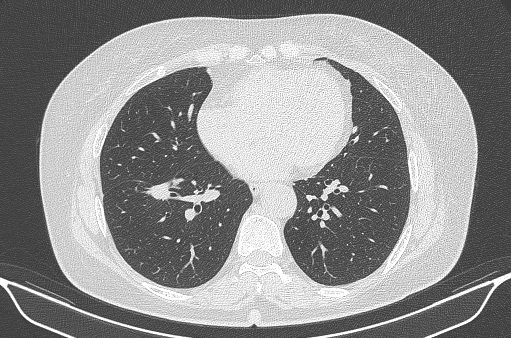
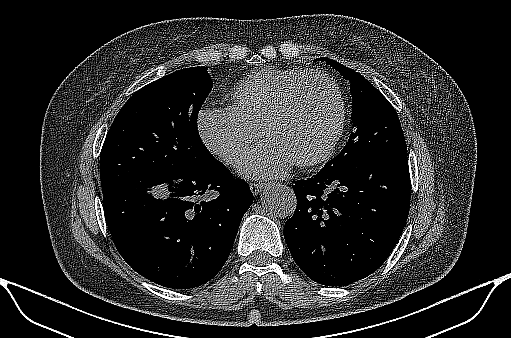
CT of the lungs, transverse slice, shown in a lung window and a soft-tissue window.
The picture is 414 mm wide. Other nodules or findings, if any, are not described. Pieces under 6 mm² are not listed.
FINDINGS: Nodule in the right lung, surrounded by aerated lung, about 23 by 19 mm in this plane.
Conclusion: Primary lung cancer should be considered.